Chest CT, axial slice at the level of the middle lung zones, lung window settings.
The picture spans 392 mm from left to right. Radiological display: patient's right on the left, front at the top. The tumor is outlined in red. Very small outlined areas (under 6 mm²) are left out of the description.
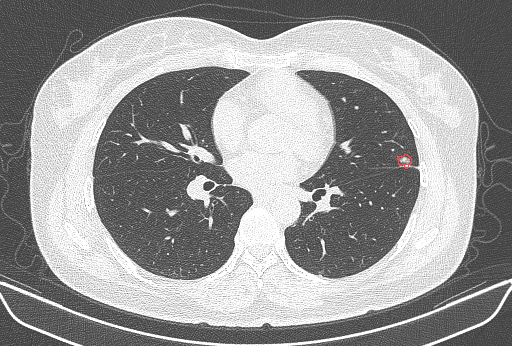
{"findings": "A nodule is seen in the mid left lung, surrounded by aerated lung; it measures about 1.0 x 1.0 cm here.", "impression": "Primary lung cancer should be considered."}